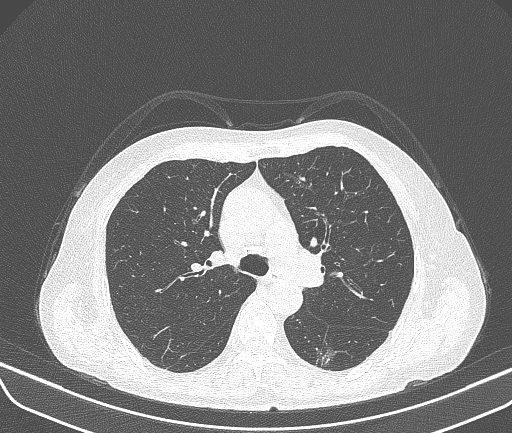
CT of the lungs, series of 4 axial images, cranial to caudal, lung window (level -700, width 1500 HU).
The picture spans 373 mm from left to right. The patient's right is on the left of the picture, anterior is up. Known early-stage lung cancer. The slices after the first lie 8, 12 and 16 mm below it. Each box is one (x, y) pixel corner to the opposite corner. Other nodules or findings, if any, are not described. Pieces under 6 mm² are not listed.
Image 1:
This slice shows a nodule within the left lung, with aerated lung around it, posteriorly, about 12 by 9 mm. The tumor is larger on the slices below. It lies within (320, 348) to (331, 364).
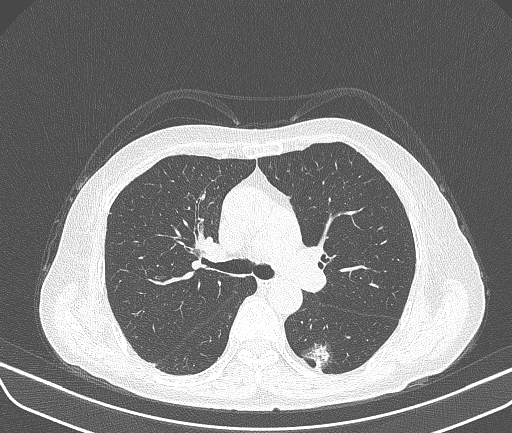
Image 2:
There is a nodule in the mid left lung, posteriorly, measuring about 22 x 20 mm on this slice.
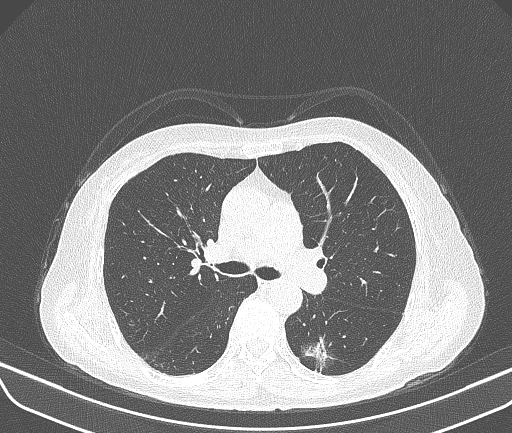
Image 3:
At this level it is about 24 x 20 mm.
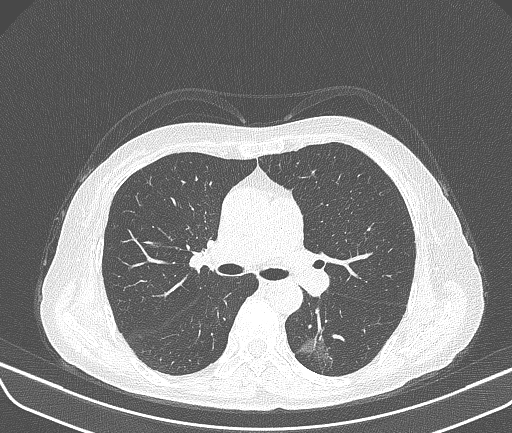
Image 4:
At this level it is about 24 x 15 mm.
IMPRESSION: Nodule measuring 24 x 20 mm on its widest slice and 23 mm from top to bottom, volume about 4.7 mL. This is the known early-stage lung cancer.